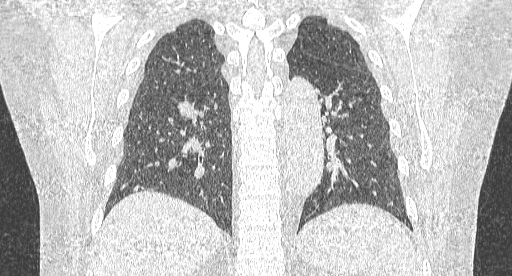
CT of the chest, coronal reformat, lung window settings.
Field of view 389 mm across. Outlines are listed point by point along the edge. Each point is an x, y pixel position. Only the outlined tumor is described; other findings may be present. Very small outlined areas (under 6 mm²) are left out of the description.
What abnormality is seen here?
There is a solid nodule in the mid right lung, surrounded by aerated lung, measuring about 23 x 14 mm on this plane. Primary lung cancer should be considered.
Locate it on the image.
Its edge follows (181, 99) (189, 99) (190, 102) (193, 104) (193, 107) (197, 109) (199, 112) (198, 123) (192, 124) (189, 121) (186, 121) (185, 118) (179, 114) (177, 104) (180, 102).